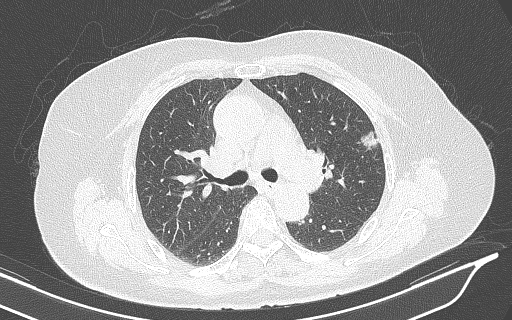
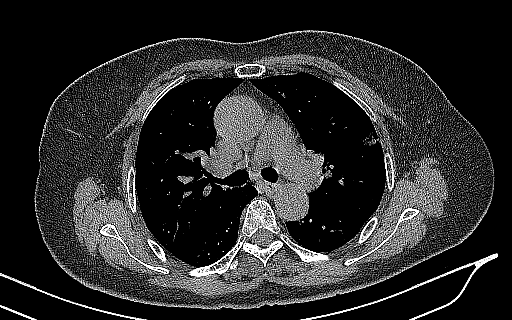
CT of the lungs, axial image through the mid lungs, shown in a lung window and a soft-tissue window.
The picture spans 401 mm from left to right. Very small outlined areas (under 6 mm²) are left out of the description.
Nodule within the mid left lung, about 1.7 x 1.6 cm in this plane. Primary lung cancer should be considered.